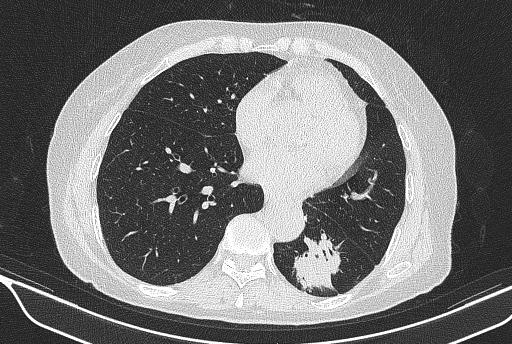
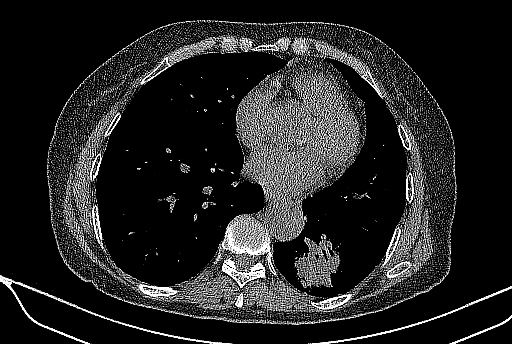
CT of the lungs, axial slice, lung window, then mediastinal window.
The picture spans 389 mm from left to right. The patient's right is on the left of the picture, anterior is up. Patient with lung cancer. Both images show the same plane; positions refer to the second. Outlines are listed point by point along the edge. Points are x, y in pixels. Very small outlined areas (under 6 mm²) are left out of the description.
Solid mass within the lower left lung, with aerated lung around it, toward the back, about 42 by 33 mm in this plane. It has a median density of about 15 HU. Its edge follows (323, 236) (335, 249) (338, 257) (337, 270) (332, 275) (330, 287) (326, 286) (325, 283) (322, 287) (316, 285) (315, 288) (309, 288) (301, 282) (301, 278) (295, 269) (295, 261) (309, 249) (312, 243) (318, 242). This is the known lung cancer.